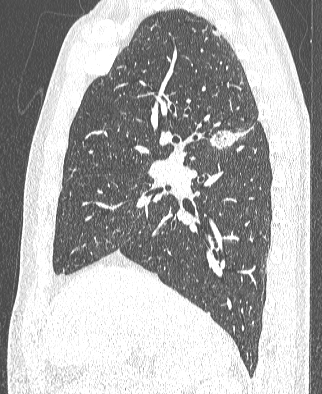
Thoracic CT, sagittal reconstruction through the right lung, lung window (level -700, width 1500 HU).
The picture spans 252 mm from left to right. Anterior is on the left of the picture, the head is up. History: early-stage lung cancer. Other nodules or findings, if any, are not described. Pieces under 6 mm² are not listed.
This plane shows a lesion within the mid right lung, with aerated lung around it, toward the back, about 30 x 18 mm. In keeping with the known early-stage lung cancer.